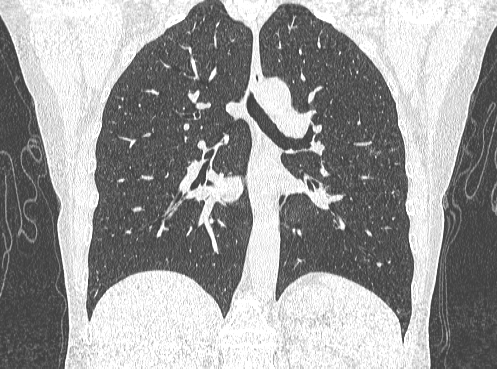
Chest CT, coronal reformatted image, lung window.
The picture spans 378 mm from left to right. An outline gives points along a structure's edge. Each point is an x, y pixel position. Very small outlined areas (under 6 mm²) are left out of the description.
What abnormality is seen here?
This plane shows a pure ground-glass nodule in the mid left lung, surrounded by aerated lung, about 13 x 10 mm. Suspicious for primary lung cancer.
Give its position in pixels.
Outline: (370, 143) (372, 143) (373, 146) (377, 150) (379, 150) (379, 156) (371, 157) (369, 153) (365, 152) (366, 147) (368, 147).